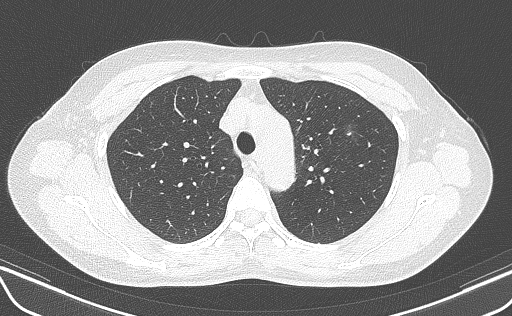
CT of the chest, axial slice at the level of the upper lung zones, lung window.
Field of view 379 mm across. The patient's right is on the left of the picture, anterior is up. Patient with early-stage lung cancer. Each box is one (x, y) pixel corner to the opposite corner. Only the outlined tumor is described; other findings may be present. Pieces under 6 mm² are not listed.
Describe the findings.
Nodule within the upper left lung, with aerated lung around it, about 14 by 12 mm in this plane. This is the known early-stage lung cancer.
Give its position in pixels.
It lies within (343, 124) to (356, 139).